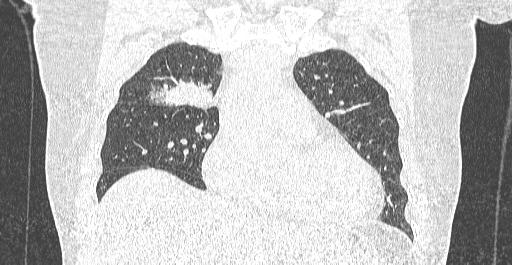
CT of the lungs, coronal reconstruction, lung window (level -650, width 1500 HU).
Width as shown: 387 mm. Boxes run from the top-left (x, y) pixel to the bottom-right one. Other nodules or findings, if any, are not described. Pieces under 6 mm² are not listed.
{"findings": "Mass in the mid right lung, about 37 by 23 mm in this plane.", "position": "It lies within (169, 82) to (214, 110).", "impression": "Primary lung cancer should be considered."}